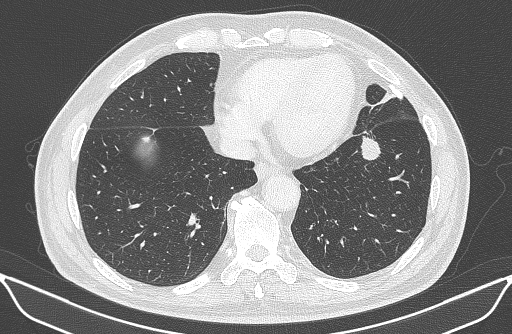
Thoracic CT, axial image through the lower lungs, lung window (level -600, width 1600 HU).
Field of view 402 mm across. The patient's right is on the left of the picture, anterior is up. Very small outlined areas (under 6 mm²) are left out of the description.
Solid nodule within the lower left lung, with aerated lung around it, about 21 by 16 mm in this plane. Primary lung cancer should be considered.